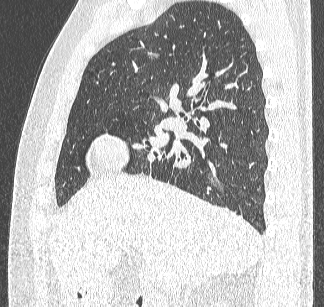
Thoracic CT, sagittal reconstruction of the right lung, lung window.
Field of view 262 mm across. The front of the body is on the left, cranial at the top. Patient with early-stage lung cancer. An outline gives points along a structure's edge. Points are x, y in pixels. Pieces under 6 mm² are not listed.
A nodule is seen in the upper right lung, surrounded by aerated lung; it measures about 10 by 8 mm here. Outline: (149, 51) (152, 53) (158, 52) (159, 56) (156, 57) (154, 60) (152, 60) (148, 56). This is the known early-stage lung cancer.